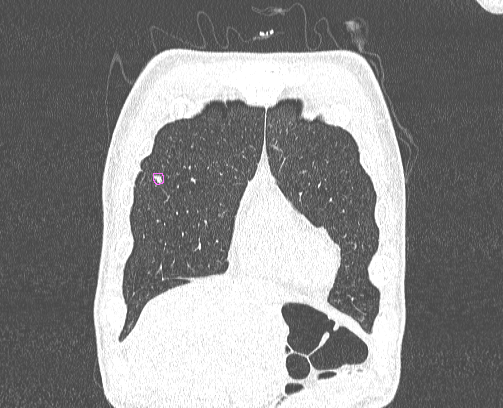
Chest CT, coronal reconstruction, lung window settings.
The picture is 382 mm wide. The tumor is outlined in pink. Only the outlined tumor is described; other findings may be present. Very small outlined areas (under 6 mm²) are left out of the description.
FINDINGS: There is a nodule within the mid right lung, with aerated lung around it, measuring about 9 x 8 mm on this plane. This plane passes near the tumor's edge.